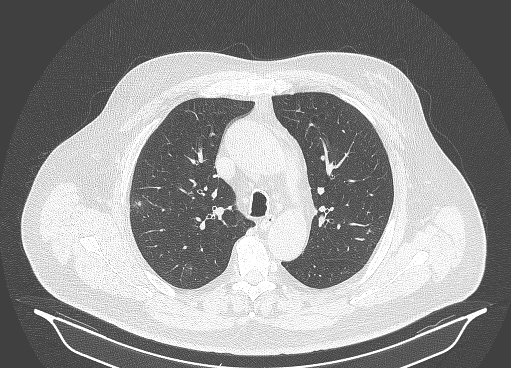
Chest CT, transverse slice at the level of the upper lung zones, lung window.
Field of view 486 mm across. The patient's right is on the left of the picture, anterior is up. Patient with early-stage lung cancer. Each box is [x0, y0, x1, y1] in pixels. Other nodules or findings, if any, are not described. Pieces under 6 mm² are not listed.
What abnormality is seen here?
There is a nodule in the upper right lung, surrounded by aerated lung, measuring about 13 by 8 mm on this slice. This slice lies near the upper end of the tumor.
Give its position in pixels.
Location on the image: [132, 199, 143, 209].